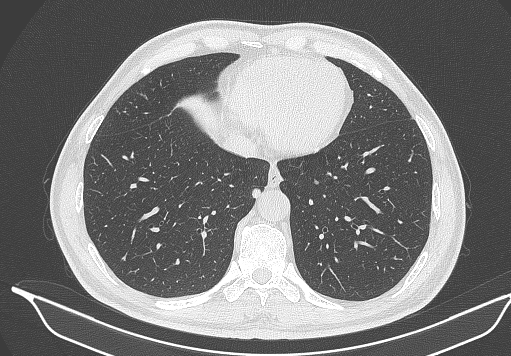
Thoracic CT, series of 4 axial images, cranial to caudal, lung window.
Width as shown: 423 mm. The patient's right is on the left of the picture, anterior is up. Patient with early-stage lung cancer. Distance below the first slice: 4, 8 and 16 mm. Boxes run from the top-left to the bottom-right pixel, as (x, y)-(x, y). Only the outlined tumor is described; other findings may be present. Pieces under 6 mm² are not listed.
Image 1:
There is a nodule in the chest, measuring about 10 x 10 mm on this slice. It lies within (250, 188)-(260, 198).
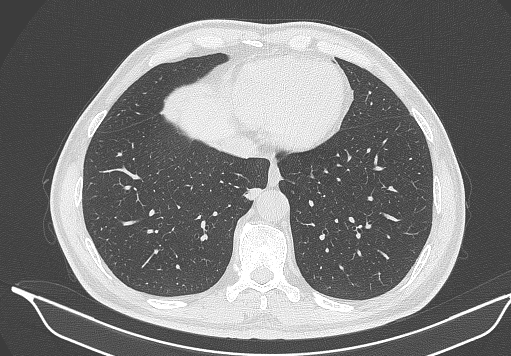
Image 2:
The solid nodule measures about 14 x 12 mm here. It lies within (246, 186)-(260, 200).
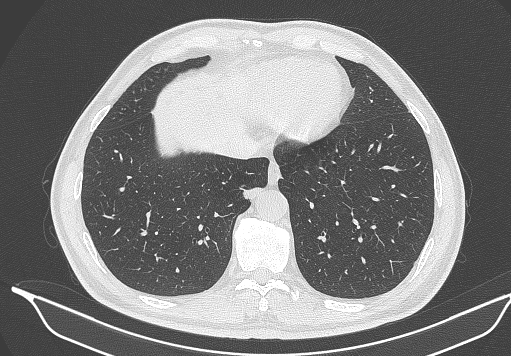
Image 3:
The solid nodule measures about 18 x 14 mm here.
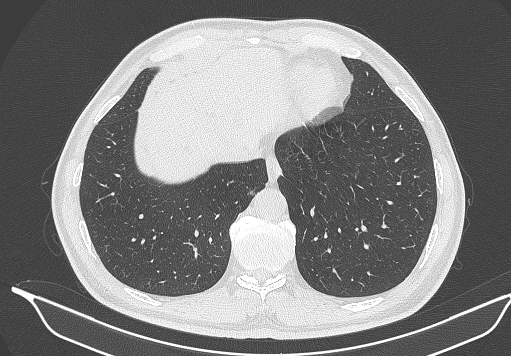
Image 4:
There is a nodule in the lower right lung, measuring about 8 x 8 mm on this slice. This slice lies near the lower end of the tumor. It lies within (247, 189)-(255, 197).
Summary: Solid nodule measuring 18 x 14 mm on its widest slice and 22 mm from top to bottom, volume about 2 mL. In keeping with the known early-stage lung cancer.